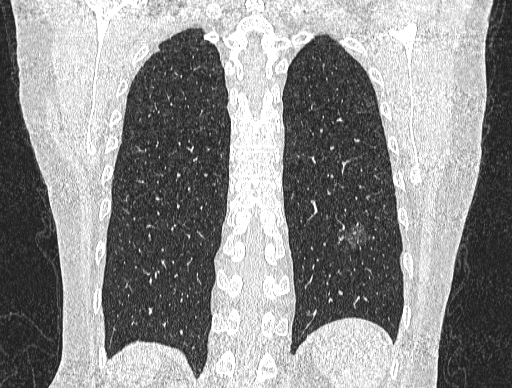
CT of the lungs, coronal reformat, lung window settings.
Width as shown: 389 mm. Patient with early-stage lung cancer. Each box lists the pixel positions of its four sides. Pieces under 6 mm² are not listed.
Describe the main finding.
There is a nodule in the lower left lung, surrounded by aerated lung, measuring about 26 x 20 mm on this plane. This is the known early-stage lung cancer.
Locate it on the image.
Its bounding box is left=340, top=224, right=371, bottom=250.